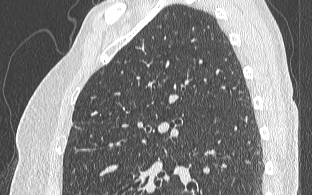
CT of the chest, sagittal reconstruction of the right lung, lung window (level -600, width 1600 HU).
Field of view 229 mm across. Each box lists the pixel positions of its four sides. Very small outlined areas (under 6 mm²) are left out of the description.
Findings: This plane shows a nodule within the right lung, toward the front, about 6 by 4 mm. Only the margin of the tumor lies in this plane. It lies within left=74, top=126, right=80, bottom=130.